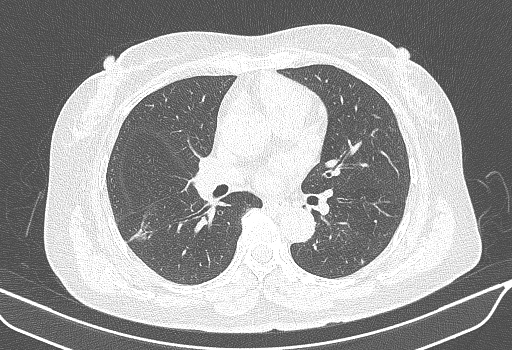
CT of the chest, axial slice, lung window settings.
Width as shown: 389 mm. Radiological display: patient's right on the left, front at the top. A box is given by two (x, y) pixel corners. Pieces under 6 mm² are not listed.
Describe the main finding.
Nodule within the mid right lung, with aerated lung around it, posteriorly, about 18 x 12 mm in this plane. Primary lung cancer should be considered.
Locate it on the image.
Its bounding box is (133, 229)-(155, 243).